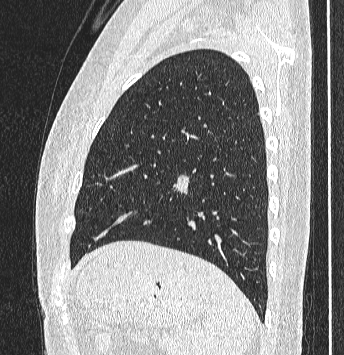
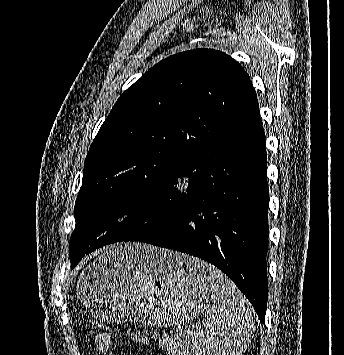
Thoracic CT, sagittal reformatted image of the left lung, shown in a lung window and a soft-tissue window.
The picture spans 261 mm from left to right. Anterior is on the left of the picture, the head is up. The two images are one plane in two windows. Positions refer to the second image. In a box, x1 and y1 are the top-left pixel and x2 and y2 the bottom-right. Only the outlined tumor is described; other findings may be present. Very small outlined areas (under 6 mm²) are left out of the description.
FINDINGS: This plane shows a solid nodule in the left lung, surrounded by aerated lung, about 16 by 14 mm. Its bounding box is x1=172 y1=175 x2=189 y2=194.
Summary: Suspicious for primary lung cancer.